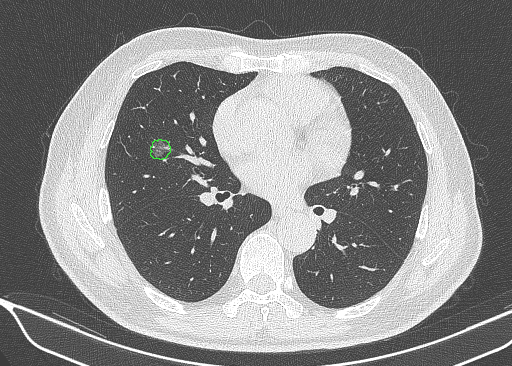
Chest CT, axial image through the mid lungs, lung window.
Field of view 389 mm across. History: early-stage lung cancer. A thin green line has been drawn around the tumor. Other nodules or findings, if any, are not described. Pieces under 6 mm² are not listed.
FINDINGS: There is a ground-glass nodule in the mid right lung, surrounded by aerated lung, measuring about 1.6 x 1.4 cm on this slice.
Conclusion: This is the known early-stage lung cancer.